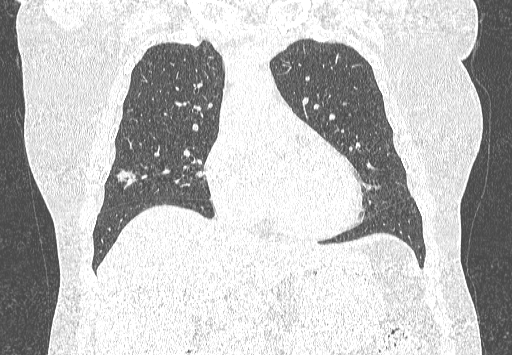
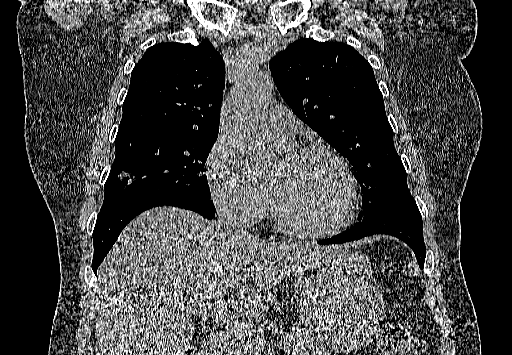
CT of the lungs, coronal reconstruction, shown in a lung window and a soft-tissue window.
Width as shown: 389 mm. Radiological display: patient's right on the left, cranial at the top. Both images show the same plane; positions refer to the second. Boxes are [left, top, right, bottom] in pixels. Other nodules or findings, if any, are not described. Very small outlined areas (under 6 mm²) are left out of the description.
Findings: There is a nodule in the right lung, surrounded by aerated lung, measuring about 1.6 x 1.4 cm on this plane. Location on the image: [116, 171, 135, 185].
Summary: Suspicious for primary lung cancer.